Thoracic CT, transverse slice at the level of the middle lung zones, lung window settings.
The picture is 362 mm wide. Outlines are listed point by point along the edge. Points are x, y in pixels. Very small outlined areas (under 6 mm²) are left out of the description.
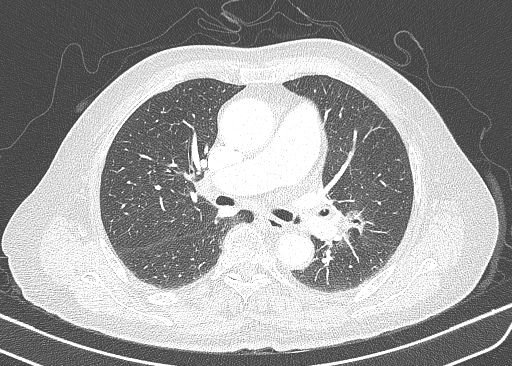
FINDINGS: This slice shows a solid nodule within the mid left lung, about 2.4 x 2.1 cm. Outline: 351,210 361,210 362,214 360,217 367,217 367,220 365,221 366,225 363,229 362,235 359,235 357,231 354,232 349,229 350,236 346,239 340,232 340,220 345,215 344,211 348,212.
Conclusion: Suspicious for primary lung cancer.